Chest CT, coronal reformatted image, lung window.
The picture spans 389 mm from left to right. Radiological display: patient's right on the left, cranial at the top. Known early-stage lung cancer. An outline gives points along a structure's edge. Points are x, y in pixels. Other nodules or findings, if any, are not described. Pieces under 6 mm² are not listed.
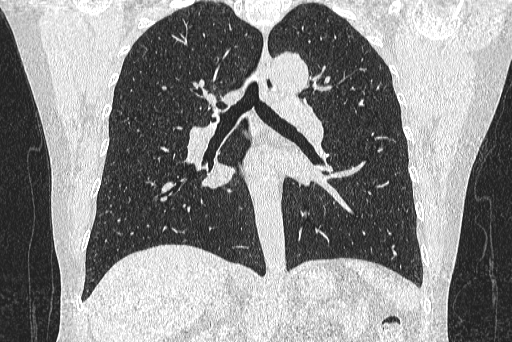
Findings: There is a nodule within the upper right lung, measuring about 9 x 5 mm on this plane. This plane passes near the tumor's edge. Outline: (212, 84) (215, 84) (216, 86) (213, 94) (211, 92).